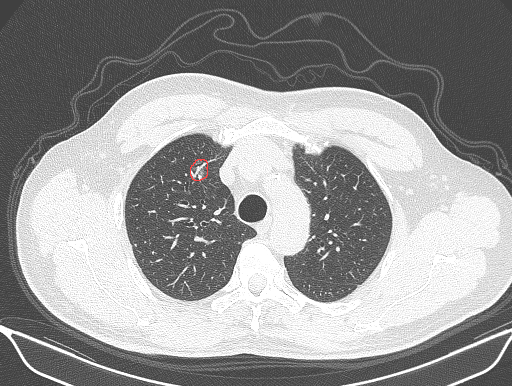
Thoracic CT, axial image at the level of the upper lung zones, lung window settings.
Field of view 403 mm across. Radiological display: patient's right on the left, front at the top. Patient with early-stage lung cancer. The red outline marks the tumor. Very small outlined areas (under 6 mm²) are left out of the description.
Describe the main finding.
There is a nodule within the upper right lung, with aerated lung around it, anteriorly, measuring about 17 x 14 mm on this slice. This is the known early-stage lung cancer.